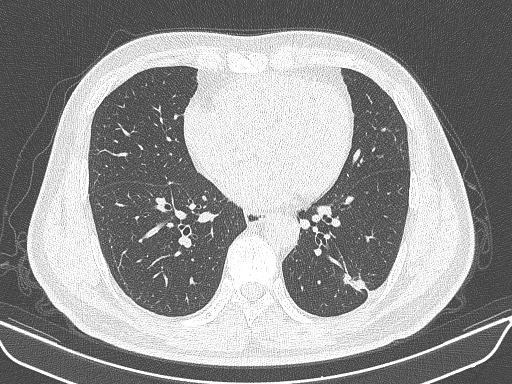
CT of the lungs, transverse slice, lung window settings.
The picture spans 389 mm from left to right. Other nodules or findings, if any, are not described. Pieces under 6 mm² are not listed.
- Findings: There is a nodule in the left lung, surrounded by aerated lung, toward the back, measuring about 22 by 13 mm on this slice.
- Impression: Concerning for primary lung cancer.